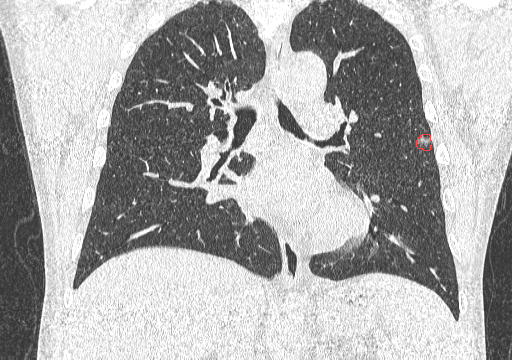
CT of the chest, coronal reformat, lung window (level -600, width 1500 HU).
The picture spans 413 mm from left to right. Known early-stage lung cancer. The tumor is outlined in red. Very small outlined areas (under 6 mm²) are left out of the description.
{"findings": "A nodule is seen in the mid left lung; it measures about 13 by 12 mm here.", "impression": "This is the known early-stage lung cancer."}